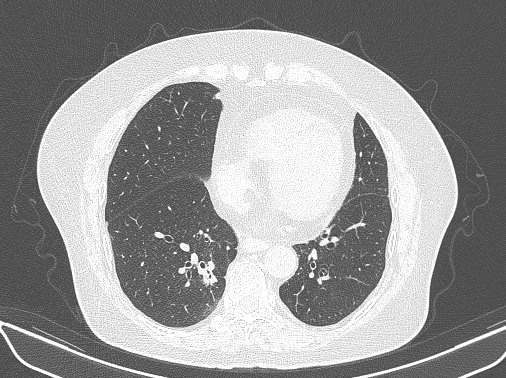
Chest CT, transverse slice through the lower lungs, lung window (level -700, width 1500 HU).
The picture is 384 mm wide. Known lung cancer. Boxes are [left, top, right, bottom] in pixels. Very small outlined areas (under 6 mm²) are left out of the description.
Description: This slice shows a solid lesion within the lower right lung, toward the back, about 2.3 x 1.8 cm. Location on the image: [195, 261, 218, 286].
Conclusion: In keeping with the known lung cancer.